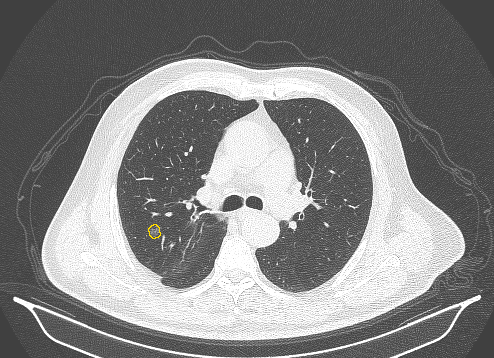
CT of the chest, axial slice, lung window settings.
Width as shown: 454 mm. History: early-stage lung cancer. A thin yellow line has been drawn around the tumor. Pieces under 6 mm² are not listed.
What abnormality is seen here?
There is a pure ground-glass nodule within the right lung, with aerated lung around it, measuring about 12 x 11 mm on this slice. This is the known early-stage lung cancer.